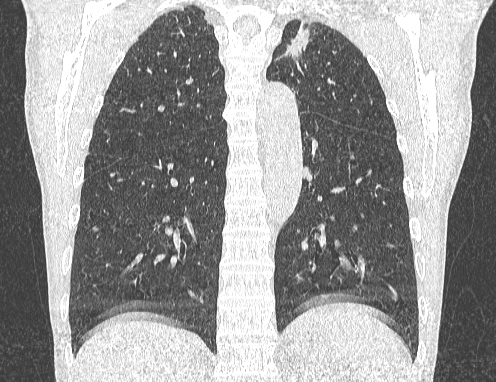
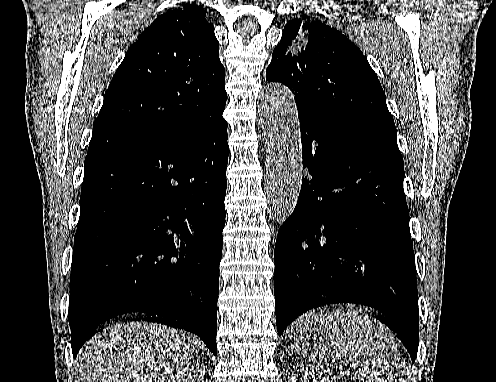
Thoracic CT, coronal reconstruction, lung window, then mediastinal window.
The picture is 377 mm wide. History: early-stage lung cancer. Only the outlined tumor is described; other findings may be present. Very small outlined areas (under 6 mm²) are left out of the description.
Findings: Solid nodule within the upper left lung, about 30 by 16 mm in this plane.
Conclusion: This is the known early-stage lung cancer.